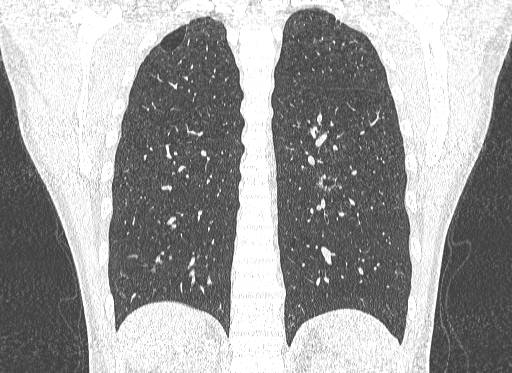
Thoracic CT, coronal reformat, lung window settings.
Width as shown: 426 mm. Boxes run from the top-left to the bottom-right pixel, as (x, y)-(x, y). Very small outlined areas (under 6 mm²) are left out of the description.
Findings: A nodule is seen within the mid left lung, with aerated lung around it; it measures about 20 x 14 mm here. Its bounding box is (317, 178)-(340, 193).
Impression: Concerning for primary lung cancer.